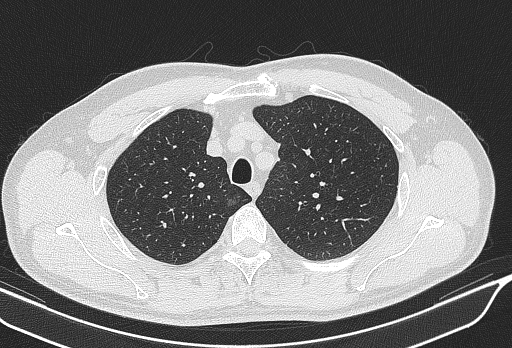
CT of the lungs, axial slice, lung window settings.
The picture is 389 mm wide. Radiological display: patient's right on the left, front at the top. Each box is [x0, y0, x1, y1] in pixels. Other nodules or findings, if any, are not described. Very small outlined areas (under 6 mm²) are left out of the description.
There is a nodule in the upper right lung, measuring about 10 x 9 mm on this slice. This slice lies near the lower end of the tumor. It lies within [227, 196, 239, 206].